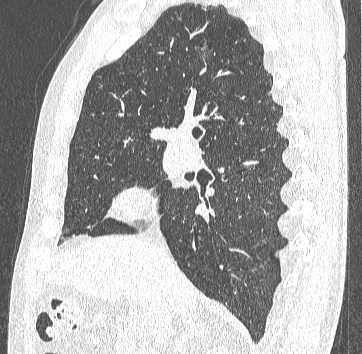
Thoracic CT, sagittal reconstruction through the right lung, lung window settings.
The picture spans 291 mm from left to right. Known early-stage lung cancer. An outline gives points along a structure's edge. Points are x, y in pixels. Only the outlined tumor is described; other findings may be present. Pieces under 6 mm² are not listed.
On this image: A pure ground-glass nodule is seen within the upper right lung, with aerated lung around it; it measures about 1.5 x 1.4 cm here. Outline: (201, 42) (203, 43) (205, 42) (207, 45) (210, 45) (213, 48) (213, 51) (209, 53) (207, 59) (204, 59) (201, 53) (196, 49) (196, 47).
IMPRESSION: This is the known early-stage lung cancer.